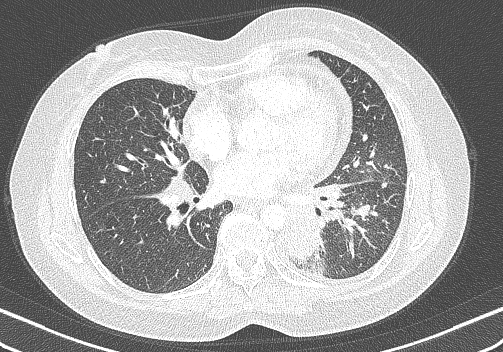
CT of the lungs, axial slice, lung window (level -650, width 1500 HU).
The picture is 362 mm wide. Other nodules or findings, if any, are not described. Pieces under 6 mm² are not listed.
There is a solid mass within the left lung, toward the back, measuring about 3.9 x 3.1 cm on this slice. Primary lung cancer should be considered.